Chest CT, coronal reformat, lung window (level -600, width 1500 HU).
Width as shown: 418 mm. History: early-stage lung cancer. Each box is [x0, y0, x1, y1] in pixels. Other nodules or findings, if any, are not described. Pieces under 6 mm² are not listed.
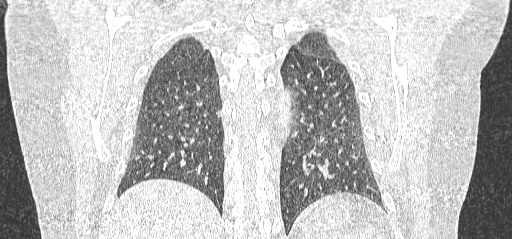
FINDINGS: There is a nodule in the mid right lung, measuring about 9 by 6 mm on this plane. It lies within [217, 108, 223, 118].
IMPRESSION: In keeping with the known early-stage lung cancer.